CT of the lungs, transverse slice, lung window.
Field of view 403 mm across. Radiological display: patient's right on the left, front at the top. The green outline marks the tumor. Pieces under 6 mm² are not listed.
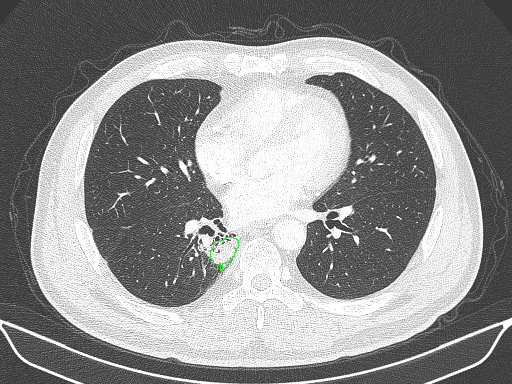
On this image: A lesion is seen in the right lung, toward the back; it measures about 28 by 18 mm here.
Conclusion: Suspicious for primary lung cancer.